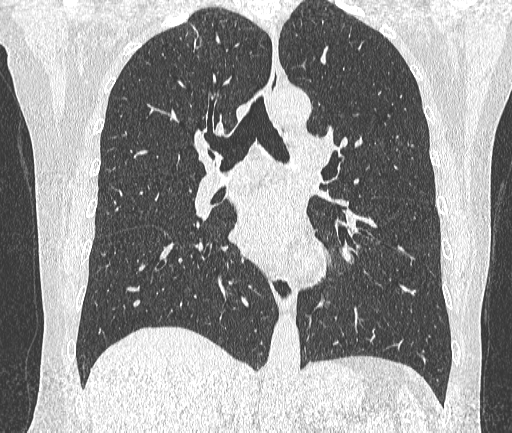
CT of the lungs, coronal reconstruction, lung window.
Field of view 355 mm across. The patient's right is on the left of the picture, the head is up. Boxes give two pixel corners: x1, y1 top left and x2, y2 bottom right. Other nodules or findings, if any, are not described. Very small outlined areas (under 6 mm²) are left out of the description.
{"findings": "Two separate areas of tumor are outlined on this plane. The tumor lies within the upper right lung, with aerated lung around it. Part 1 measures about 11 by 5 mm. Part 2 measures about 4 by 3 mm. This plane passes near the tumor's edge.", "position": "Part 1. Location on the image: x1=193 y1=29 x2=199 y2=44. Part 2. Its bounding box is x1=200 y1=40 x2=202 y2=44."}